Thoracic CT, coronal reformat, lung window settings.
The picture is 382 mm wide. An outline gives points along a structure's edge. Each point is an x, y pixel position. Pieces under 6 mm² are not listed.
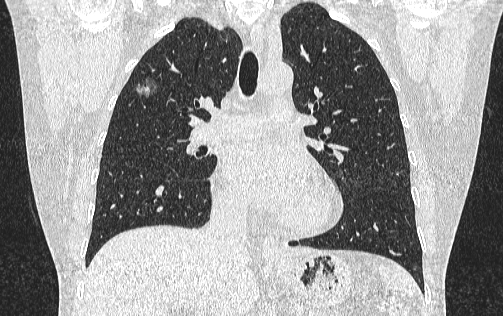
Findings: A nodule is seen within the right lung, with aerated lung around it; it measures about 1.9 x 1.5 cm here. Outline: 144,78 155,78 155,85 157,88 157,91 154,92 152,96 142,96 140,94 137,94 136,86.
Impression: Suspicious for primary lung cancer.